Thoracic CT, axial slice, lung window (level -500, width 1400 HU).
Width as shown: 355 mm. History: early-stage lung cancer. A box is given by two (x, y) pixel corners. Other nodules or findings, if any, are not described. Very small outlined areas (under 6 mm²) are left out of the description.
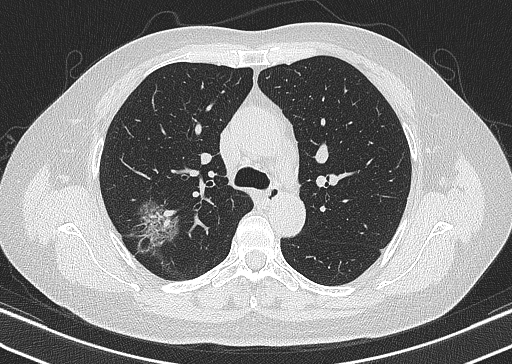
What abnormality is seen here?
A mass is seen in the right lung, surrounded by aerated lung, toward the back; it measures about 33 x 33 mm here. This is the known early-stage lung cancer.
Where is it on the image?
Location on the image: (138, 202)-(178, 245).